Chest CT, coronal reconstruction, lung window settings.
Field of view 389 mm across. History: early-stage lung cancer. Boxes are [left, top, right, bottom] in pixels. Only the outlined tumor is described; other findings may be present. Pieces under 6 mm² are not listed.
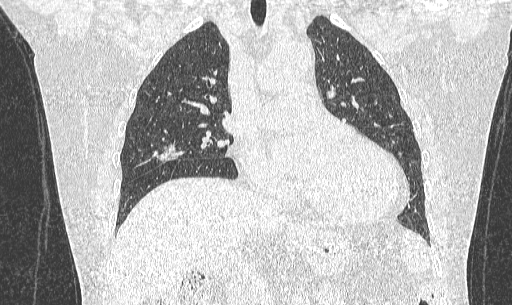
Description: A nodule is seen within the right lung, with aerated lung around it; it measures about 19 by 16 mm here. Position: [157, 143, 181, 162].
Conclusion: In keeping with the known early-stage lung cancer.